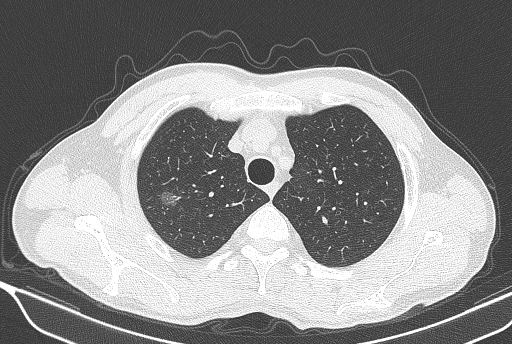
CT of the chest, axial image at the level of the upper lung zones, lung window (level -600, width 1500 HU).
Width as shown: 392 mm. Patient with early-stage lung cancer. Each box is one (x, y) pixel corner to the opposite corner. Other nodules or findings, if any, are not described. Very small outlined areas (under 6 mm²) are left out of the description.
{"findings": "Nodule in the upper right lung, surrounded by aerated lung, about 14 x 14 mm in this plane.", "position": "(161, 191) to (178, 207).", "impression": "In keeping with the known early-stage lung cancer."}